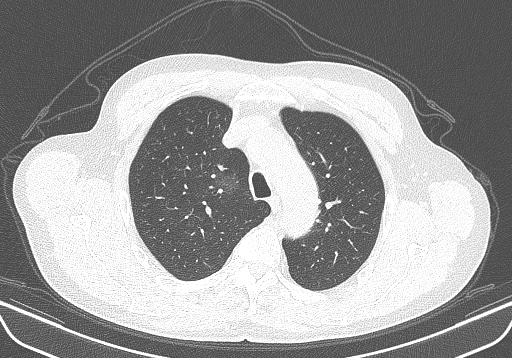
CT of the lungs, axial image, lung window (level -700, width 1500 HU).
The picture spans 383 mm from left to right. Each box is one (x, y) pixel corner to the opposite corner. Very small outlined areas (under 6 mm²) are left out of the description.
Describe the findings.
A ground-glass nodule is seen in the upper right lung; it measures about 2.2 x 1.6 cm here. Primary lung cancer should be considered.
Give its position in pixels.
It lies within (211, 172) to (239, 192).